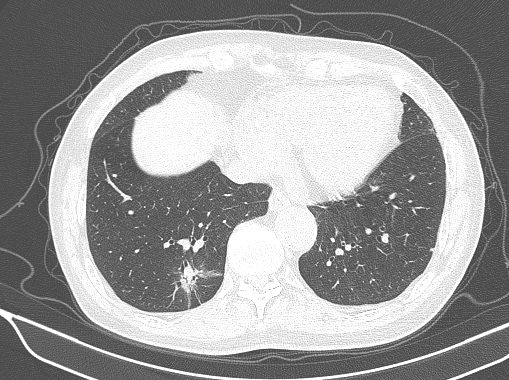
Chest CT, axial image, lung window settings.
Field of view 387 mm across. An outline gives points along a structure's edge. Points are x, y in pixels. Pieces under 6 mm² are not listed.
A nodule is seen within the lower right lung, with aerated lung around it, toward the back; it measures about 22 x 21 mm here. Its outline runs through 186,266 188,267 191,266 196,269 197,268 199,271 203,271 203,274 206,277 206,279 200,283 197,288 198,290 197,292 196,288 193,288 191,291 188,292 180,284 181,280 180,278 183,269. Suspicious for primary lung cancer.